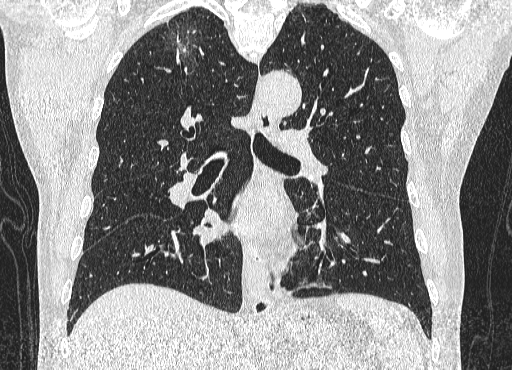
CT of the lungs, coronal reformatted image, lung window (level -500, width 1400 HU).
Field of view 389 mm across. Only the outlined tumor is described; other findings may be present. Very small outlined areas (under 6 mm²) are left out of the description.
FINDINGS: A mass is seen in the upper right lung, surrounded by aerated lung; it measures about 4.4 x 3.6 cm here.
Summary: Primary lung cancer should be considered.